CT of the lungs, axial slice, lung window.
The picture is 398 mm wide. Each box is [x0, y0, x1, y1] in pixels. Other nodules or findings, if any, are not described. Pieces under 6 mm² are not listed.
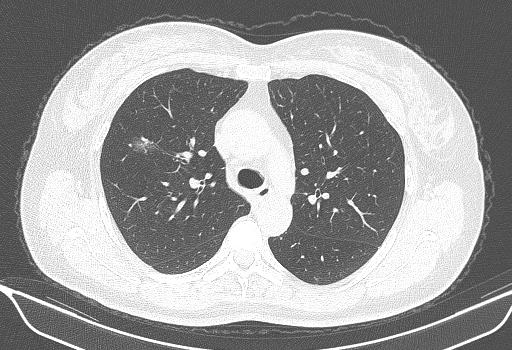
- Findings: Nodule within the right lung, with aerated lung around it, about 22 x 14 mm in this plane.
- Position: [129, 137, 155, 156].
- Impression: Concerning for primary lung cancer.